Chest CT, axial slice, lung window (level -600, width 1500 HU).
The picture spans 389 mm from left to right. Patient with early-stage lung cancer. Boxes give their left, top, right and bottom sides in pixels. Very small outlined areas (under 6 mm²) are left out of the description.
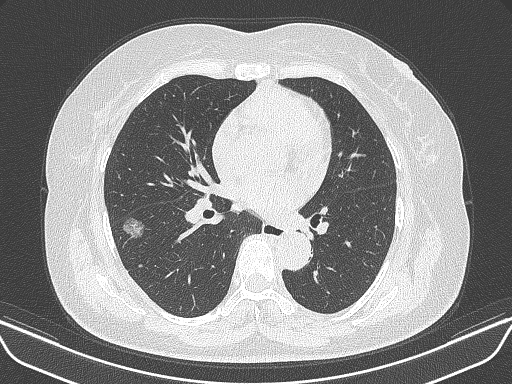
FINDINGS: This slice shows a nodule within the mid right lung, with aerated lung around it, about 1.7 x 1.4 cm. Location on the image: left=124, top=218, right=142, bottom=237.
Impression: In keeping with the known early-stage lung cancer.